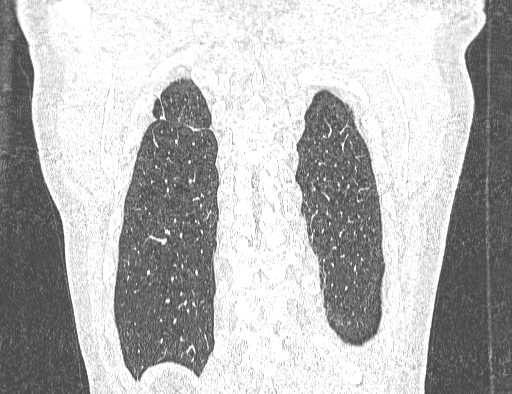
Chest CT, coronal reformat, lung window (level -700, width 1500 HU).
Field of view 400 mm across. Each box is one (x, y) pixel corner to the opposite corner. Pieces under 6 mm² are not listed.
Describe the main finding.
There is a lesion in the right lung, surrounded by aerated lung, measuring about 7 x 6 mm on this plane. This plane passes near the tumor's edge.
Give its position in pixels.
It lies within (159, 114) to (166, 119).